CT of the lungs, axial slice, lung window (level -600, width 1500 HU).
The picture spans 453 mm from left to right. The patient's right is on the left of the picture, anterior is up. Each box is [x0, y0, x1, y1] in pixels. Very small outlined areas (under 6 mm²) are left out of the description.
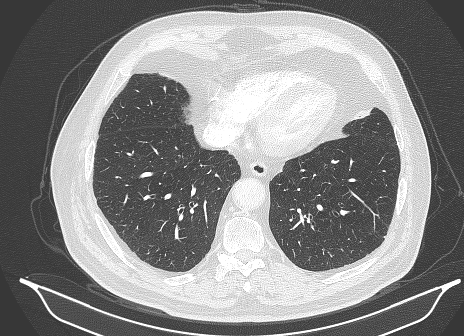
On this image: A lesion is seen within the lower left lung, with aerated lung around it, posteriorly; it measures about 7 by 7 mm here. This slice lies near the upper end of the tumor. Location on the image: [330, 252, 335, 257].